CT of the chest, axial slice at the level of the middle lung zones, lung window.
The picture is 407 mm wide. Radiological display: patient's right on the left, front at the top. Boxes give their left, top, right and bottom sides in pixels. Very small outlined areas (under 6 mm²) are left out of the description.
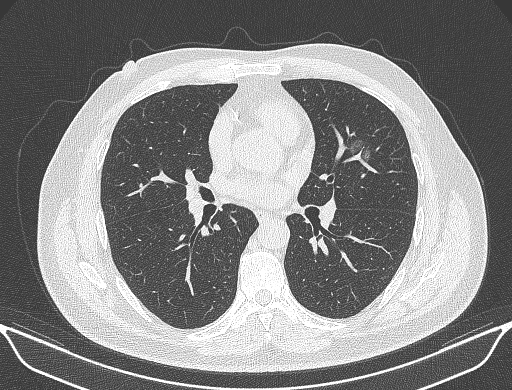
There is a nodule within the mid left lung, with aerated lung around it, anteriorly, measuring about 2.2 x 1.7 cm on this slice. It lies within left=348, top=140, right=371, bottom=164. Concerning for primary lung cancer.